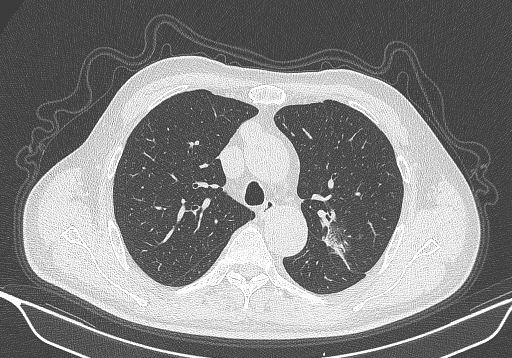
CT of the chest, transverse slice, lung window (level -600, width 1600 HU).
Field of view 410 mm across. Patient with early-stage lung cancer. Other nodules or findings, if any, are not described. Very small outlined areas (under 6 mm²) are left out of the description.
Findings: Mass in the left lung, surrounded by aerated lung, toward the back, about 3.3 x 2.4 cm in this plane.
Summary: In keeping with the known early-stage lung cancer.